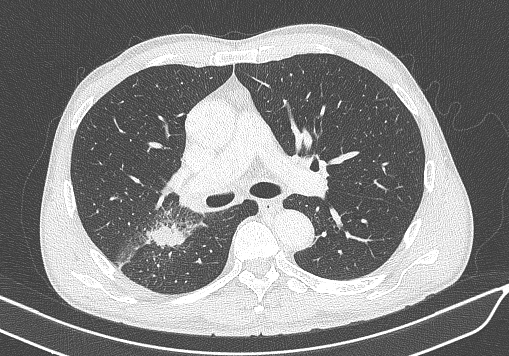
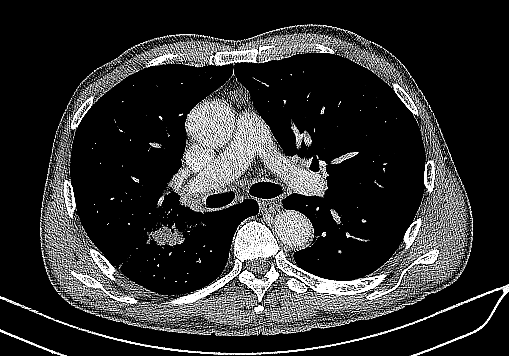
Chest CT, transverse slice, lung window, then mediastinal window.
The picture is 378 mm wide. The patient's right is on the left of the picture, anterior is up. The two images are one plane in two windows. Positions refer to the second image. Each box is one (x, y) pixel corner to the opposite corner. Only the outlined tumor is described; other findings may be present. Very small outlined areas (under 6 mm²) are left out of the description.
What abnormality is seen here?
The outlined tumor is cut in two separate parts on this slice. The tumor lies within the mid right lung, with aerated lung around it, posteriorly. Part 1 measures about 25 x 19 mm. Part 2 measures about 8 x 7 mm. This slice lies near the lower end of the tumor.
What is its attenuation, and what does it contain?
The largest has a median attenuation of about 30 HU.
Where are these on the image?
Part 1. Position: (153, 222) to (182, 247). Part 2. Its bounding box is (142, 235) to (150, 245).